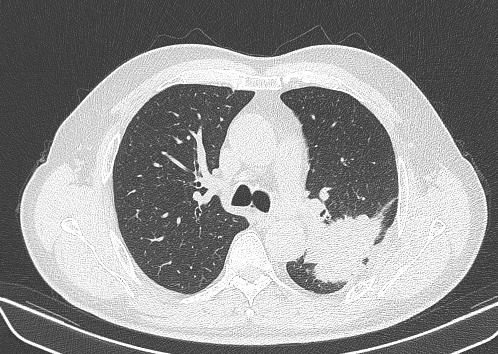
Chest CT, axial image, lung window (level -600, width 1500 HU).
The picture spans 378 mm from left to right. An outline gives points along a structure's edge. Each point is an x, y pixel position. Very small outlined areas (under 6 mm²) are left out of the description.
On this image: Solid mass within the left lung, toward the back, about 6.4 x 5.1 cm in this plane. Its edge follows 341,214 349,215 352,221 357,215 376,221 379,231 372,242 375,258 363,271 352,274 347,281 323,282 313,271 319,262 309,265 302,258 307,246 308,231 314,224 326,223.
IMPRESSION: Concerning for primary lung cancer.